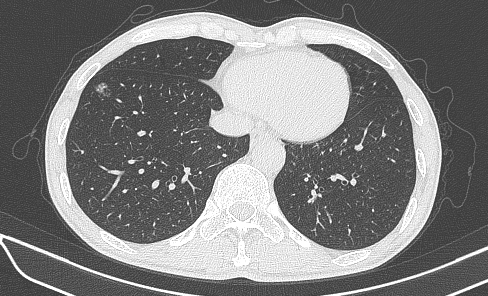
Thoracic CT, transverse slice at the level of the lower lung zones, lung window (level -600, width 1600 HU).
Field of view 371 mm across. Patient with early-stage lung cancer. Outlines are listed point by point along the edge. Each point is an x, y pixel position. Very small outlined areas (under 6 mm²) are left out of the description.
- Findings: There is a nodule within the lower right lung, with aerated lung around it, toward the front, measuring about 13 x 10 mm on this slice.
- Position: Its edge follows 101,83 109,85 110,95 108,97 105,97 96,89 96,86.
- Impression: In keeping with the known early-stage lung cancer.